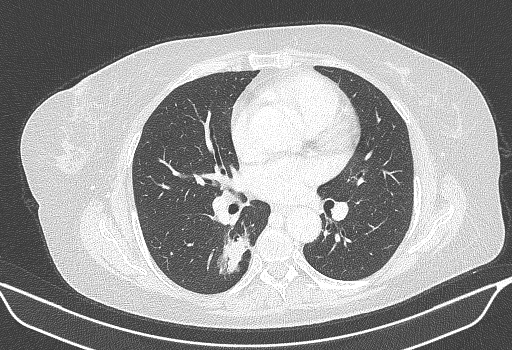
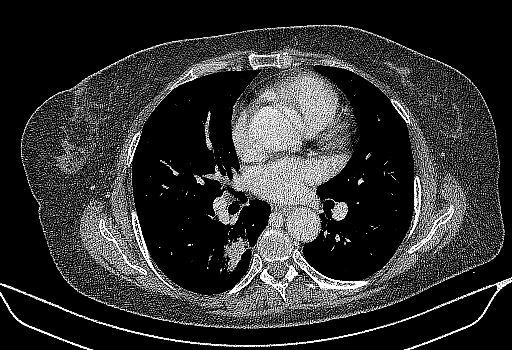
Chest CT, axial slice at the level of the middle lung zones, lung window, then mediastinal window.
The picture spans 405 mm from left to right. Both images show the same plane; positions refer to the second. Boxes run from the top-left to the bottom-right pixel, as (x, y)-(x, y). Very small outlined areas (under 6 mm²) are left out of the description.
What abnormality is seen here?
This slice shows a solid mass in the mid right lung, toward the back, about 3.5 x 2.1 cm. Concerning for primary lung cancer.
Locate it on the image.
Location on the image: (217, 236)-(249, 274).